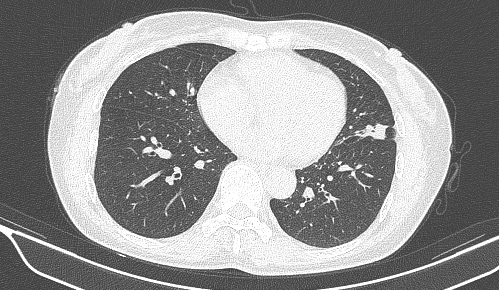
Thoracic CT, axial slice, lung window settings.
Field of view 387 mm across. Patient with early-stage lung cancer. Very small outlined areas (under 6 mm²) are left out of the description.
Findings: A nodule is seen within the lower left lung, with aerated lung around it; it measures about 18 x 15 mm here.
Summary: This is the known early-stage lung cancer.